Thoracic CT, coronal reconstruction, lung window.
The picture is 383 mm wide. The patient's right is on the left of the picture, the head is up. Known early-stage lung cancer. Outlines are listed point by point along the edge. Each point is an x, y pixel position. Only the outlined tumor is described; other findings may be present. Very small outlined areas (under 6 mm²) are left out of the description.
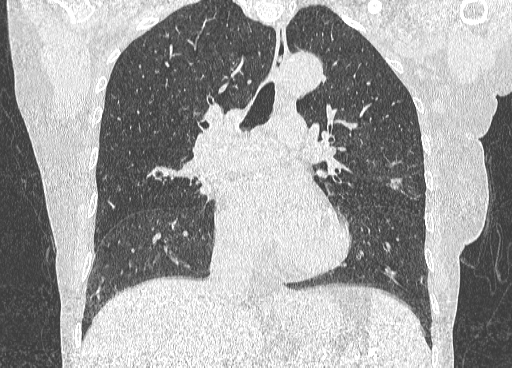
On this image: There is a nodule in the mid left lung, surrounded by aerated lung, measuring about 12 by 9 mm on this plane. Only the margin of the tumor lies in this plane. Outline: 391,176 394,179 396,176 398,178 400,176 401,178 401,181 395,189 392,189 388,185 389,179.